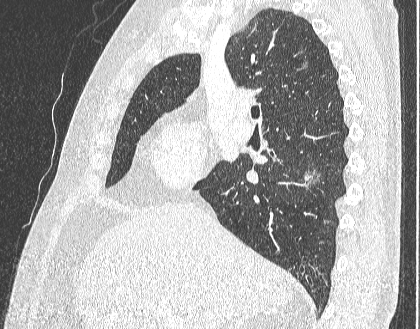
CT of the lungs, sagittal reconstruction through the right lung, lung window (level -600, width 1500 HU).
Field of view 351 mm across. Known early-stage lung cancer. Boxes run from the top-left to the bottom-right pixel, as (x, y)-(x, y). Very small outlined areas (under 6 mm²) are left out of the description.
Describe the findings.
This plane shows a nodule within the right lung, posteriorly, about 21 x 20 mm. This is the known early-stage lung cancer.
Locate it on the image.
Location on the image: (301, 165)-(323, 189).